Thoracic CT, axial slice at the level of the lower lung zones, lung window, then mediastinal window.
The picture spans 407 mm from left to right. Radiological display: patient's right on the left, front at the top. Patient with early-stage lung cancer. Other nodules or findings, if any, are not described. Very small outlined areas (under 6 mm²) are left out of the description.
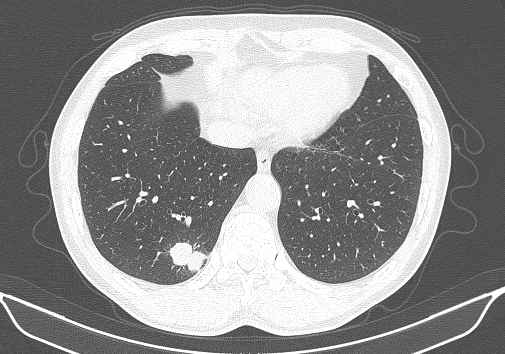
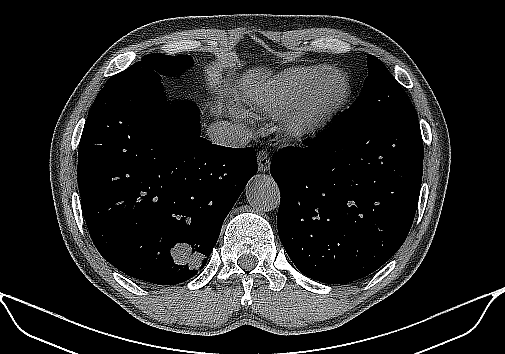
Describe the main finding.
This slice shows a solid mass in the lower right lung, toward the back, about 31 x 22 mm. This is the known early-stage lung cancer.
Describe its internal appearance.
It has a median attenuation of about 15 HU.